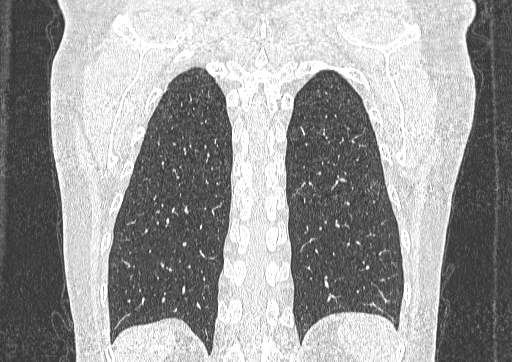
CT of the lungs, coronal reformat, lung window (level -600, width 1500 HU).
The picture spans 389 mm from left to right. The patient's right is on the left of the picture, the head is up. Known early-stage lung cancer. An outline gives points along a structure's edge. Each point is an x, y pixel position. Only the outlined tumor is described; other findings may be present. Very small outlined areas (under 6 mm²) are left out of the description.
Findings: Nodule within the mid left lung, with aerated lung around it, about 13 by 8 mm in this plane. This plane passes near the tumor's edge. Its edge follows (373, 179) (376, 179) (379, 182) (379, 186) (376, 189) (375, 187) (372, 187) (369, 191) (365, 190) (365, 188) (368, 187).